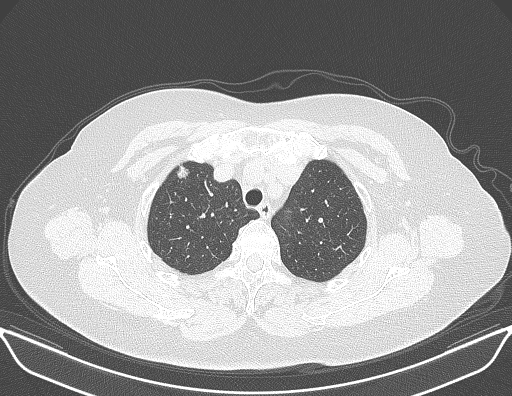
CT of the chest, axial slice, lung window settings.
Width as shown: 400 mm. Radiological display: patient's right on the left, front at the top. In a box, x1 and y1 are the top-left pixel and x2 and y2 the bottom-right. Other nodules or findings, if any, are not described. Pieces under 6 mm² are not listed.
Description: A nodule is seen within the upper right lung, with aerated lung around it, toward the front; it measures about 12 by 11 mm here. Location on the image: x1=176 y1=167 x2=189 y2=180.
Summary: Primary lung cancer should be considered.